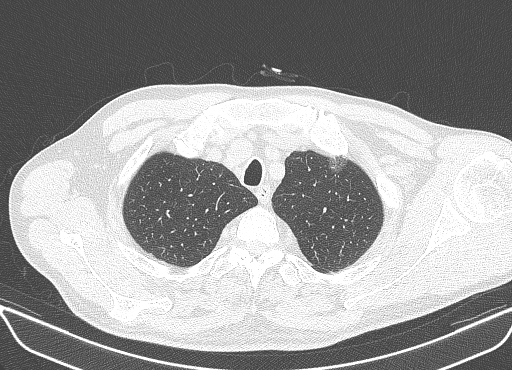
Thoracic CT, 5 axial slices from top to bottom, lung window settings.
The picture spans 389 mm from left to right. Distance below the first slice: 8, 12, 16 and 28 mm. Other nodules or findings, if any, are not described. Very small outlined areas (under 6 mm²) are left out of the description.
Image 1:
There is a lesion in the upper left lung, anteriorly, measuring about 20 x 16 mm on this slice. The tumor is larger on the slices below.
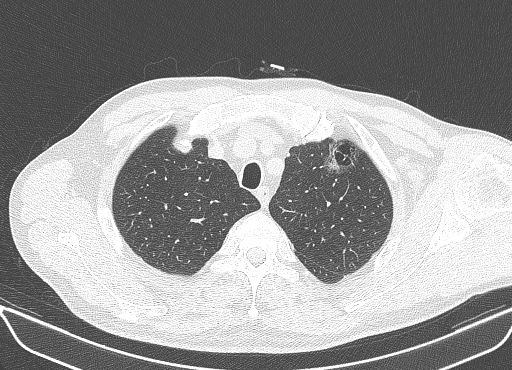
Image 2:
At this level it is about 3.2 x 2.6 cm.
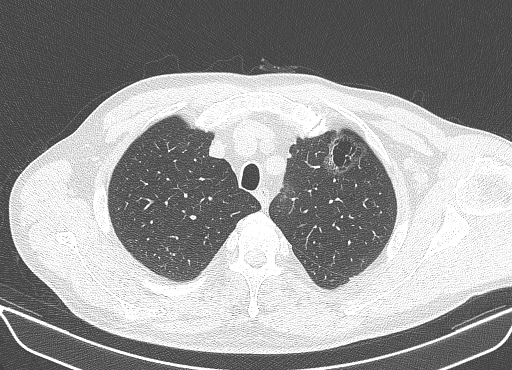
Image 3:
A mass is seen within the upper left lung, with aerated lung around it, anteriorly; it measures about 35 x 30 mm here.
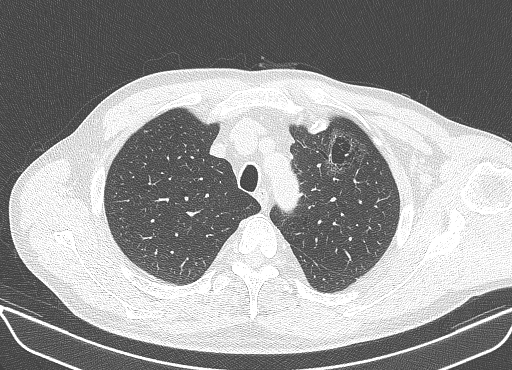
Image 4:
At this level it is about 38 x 33 mm.
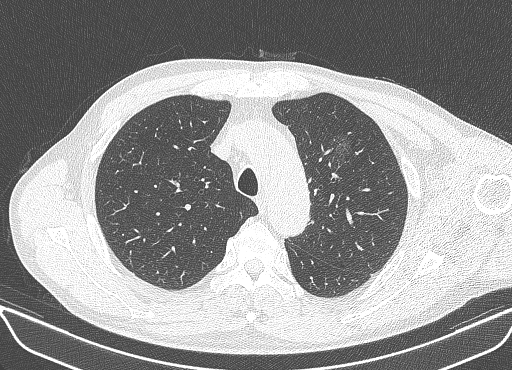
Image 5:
It measures about 2.8 x 2.0 cm on this slice.
Impression: Mass measuring 38 x 33 mm on its widest slice and 35 mm from top to bottom, volume about 17 mL. Suspicious for primary lung cancer.